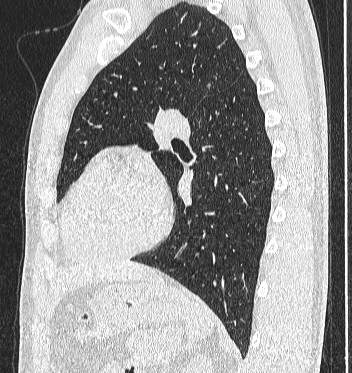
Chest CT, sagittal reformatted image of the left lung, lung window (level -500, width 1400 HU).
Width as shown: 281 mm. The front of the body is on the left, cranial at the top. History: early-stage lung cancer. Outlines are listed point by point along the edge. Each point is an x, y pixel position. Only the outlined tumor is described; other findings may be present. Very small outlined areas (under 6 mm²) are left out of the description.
This plane shows a nodule within the upper left lung, with aerated lung around it, about 9 x 5 mm. Only the margin of the tumor lies in this plane. Outline: 210,80 214,80 214,84 210,88 208,88 207,84 210,82.